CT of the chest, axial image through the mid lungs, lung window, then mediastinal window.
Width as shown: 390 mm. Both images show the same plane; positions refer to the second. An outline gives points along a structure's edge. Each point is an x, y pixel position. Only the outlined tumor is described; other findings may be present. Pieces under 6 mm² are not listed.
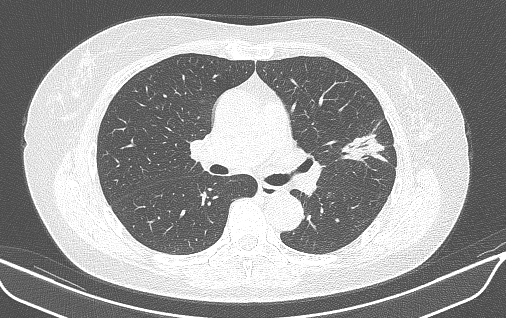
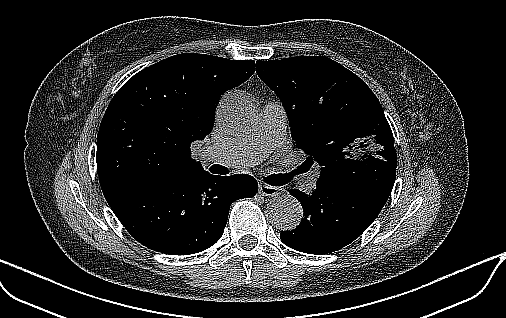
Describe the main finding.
This slice shows a solid mass within the mid left lung, with aerated lung around it, about 33 by 22 mm. Suspicious for primary lung cancer.
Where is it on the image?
Its outline runs through 367,133 374,134 377,139 376,143 383,146 382,151 376,152 381,153 380,156 376,157 374,153 371,158 363,161 355,160 352,158 348,159 347,155 342,150 343,147 352,141 353,139 363,137.